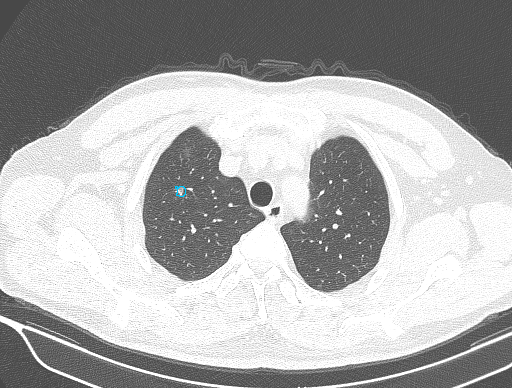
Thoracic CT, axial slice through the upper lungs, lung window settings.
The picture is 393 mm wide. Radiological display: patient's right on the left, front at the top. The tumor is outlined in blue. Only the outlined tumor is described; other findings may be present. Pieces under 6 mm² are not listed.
Findings: There is a nodule in the upper right lung, surrounded by aerated lung, measuring about 7 x 7 mm on this slice. The tumor is larger on the slices above.